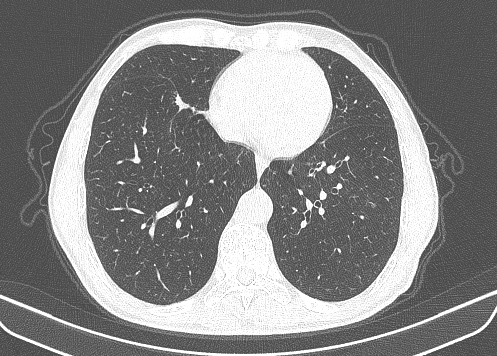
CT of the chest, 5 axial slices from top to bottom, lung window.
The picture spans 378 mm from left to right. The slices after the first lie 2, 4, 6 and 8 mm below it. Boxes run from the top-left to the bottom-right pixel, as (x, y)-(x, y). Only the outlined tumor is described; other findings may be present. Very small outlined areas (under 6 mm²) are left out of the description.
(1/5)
There is a nodule in the lower left lung, surrounded by aerated lung, measuring about 9 x 6 mm on this slice. This slice lies near the upper end of the tumor. Location on the image: (367, 200)-(376, 207).
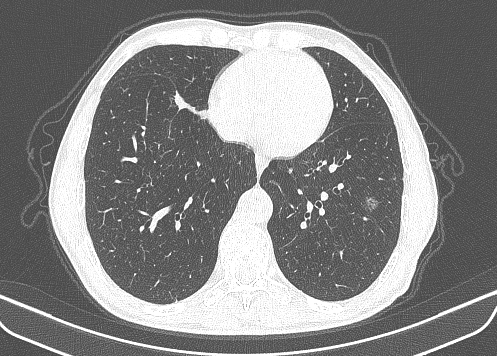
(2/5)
The nodule measures about 14 by 12 mm here. Its bounding box is (362, 196)-(377, 214).
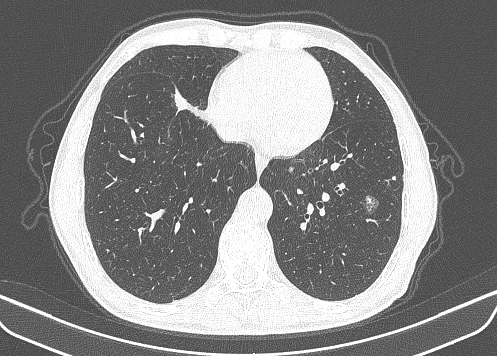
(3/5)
The nodule measures about 16 x 14 mm here.
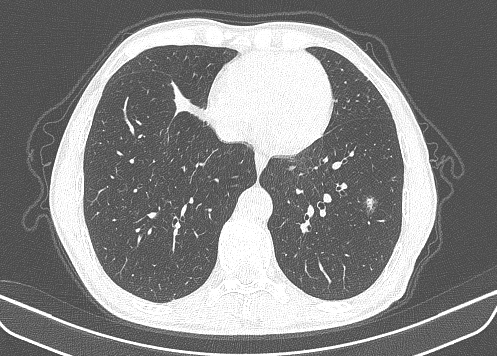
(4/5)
At this level it is about 1.4 x 1.2 cm. It lies within (362, 196)-(377, 214).
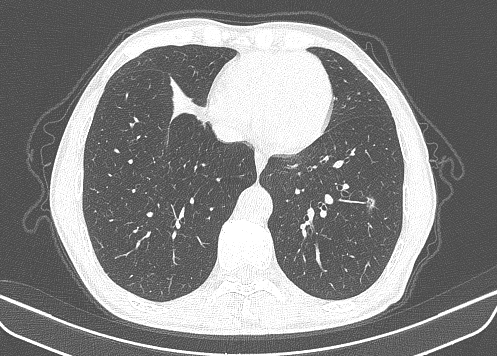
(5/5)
At this level it is about 1.4 x 1.0 cm. Location on the image: (365, 196)-(376, 213).
Conclusion: Nodule measuring 1.6 x 1.4 cm on its widest slice and 15 mm from top to bottom, volume about 1.1 mL. Primary lung cancer should be considered.